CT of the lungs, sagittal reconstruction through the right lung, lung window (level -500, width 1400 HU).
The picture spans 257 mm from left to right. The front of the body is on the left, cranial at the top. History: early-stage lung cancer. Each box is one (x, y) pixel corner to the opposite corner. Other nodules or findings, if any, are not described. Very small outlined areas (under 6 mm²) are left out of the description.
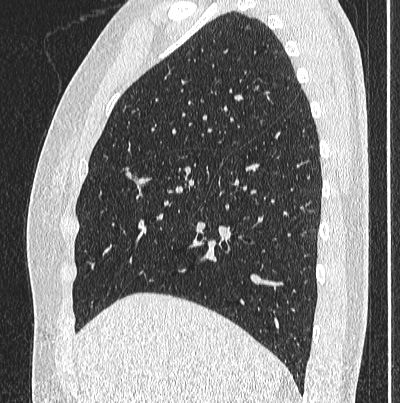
Description: Two separate areas of tumor are outlined on this plane. The tumor lies in the mid right lung, surrounded by aerated lung, toward the front. Part 1 measures about 10 x 7 mm. Part 2 measures about 4 x 3 mm. Part 1. Its bounding box is (126, 168) to (137, 181). Part 2. Position: (138, 184) to (142, 187).
IMPRESSION: In keeping with the known early-stage lung cancer.